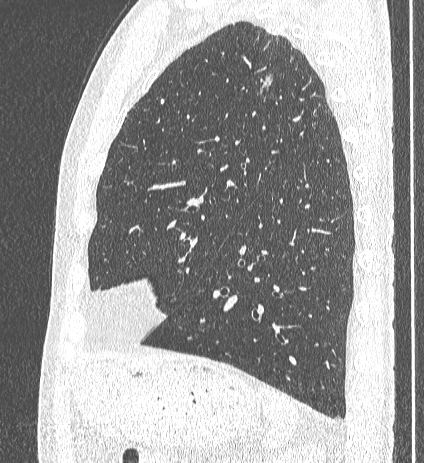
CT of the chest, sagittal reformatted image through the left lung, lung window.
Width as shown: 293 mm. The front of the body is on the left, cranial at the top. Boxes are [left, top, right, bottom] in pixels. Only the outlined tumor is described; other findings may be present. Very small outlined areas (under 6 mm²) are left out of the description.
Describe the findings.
Nodule in the upper left lung, surrounded by aerated lung, about 16 by 7 mm in this plane. This plane passes near the tumor's edge.
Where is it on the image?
Its bounding box is [260, 72, 271, 92].